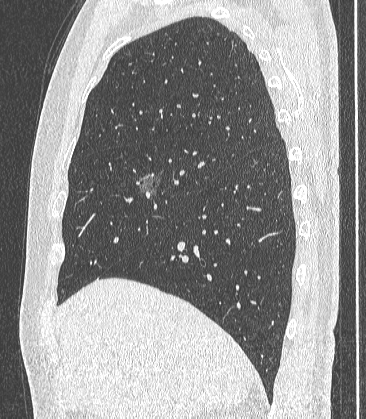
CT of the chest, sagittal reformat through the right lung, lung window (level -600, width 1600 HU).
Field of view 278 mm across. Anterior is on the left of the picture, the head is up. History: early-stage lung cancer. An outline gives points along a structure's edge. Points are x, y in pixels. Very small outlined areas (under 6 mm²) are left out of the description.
Findings: There is a pure ground-glass nodule in the mid right lung, surrounded by aerated lung, measuring about 2.0 x 1.8 cm on this plane. Its outline runs through (148, 170) (152, 172) (153, 171) (157, 175) (160, 176) (158, 191) (155, 193) (155, 195) (144, 195) (144, 193) (140, 191) (139, 179).
Conclusion: This is the known early-stage lung cancer.